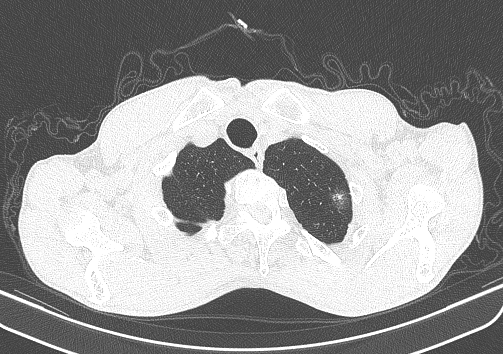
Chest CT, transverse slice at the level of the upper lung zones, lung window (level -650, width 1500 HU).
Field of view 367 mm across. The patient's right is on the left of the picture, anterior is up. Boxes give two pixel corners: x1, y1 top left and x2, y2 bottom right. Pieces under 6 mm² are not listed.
There is a nodule in the upper left lung, surrounded by aerated lung, measuring about 15 x 13 mm on this slice. Position: x1=332 y1=191 x2=347 y2=209. Concerning for primary lung cancer.